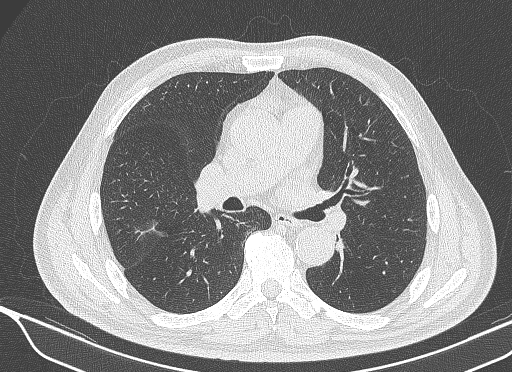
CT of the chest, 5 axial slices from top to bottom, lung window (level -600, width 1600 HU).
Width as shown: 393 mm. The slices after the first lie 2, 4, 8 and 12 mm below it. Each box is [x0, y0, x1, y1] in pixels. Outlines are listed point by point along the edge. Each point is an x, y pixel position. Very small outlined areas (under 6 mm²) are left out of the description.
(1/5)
Nodule within the mid right lung, with aerated lung around it, about 24 x 18 mm in this plane. Location on the image: [135, 220, 165, 239].
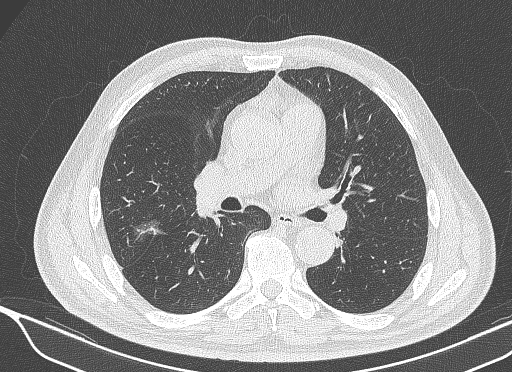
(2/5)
It measures about 2.6 x 1.9 cm on this slice. Location on the image: [134, 219, 167, 240].
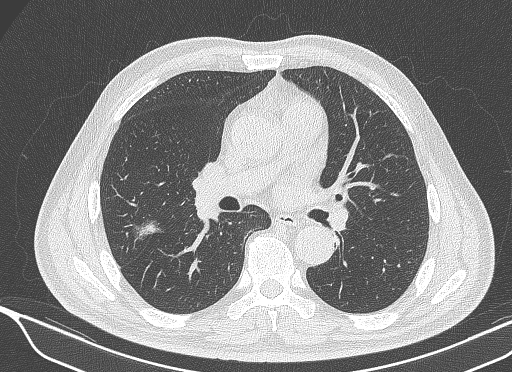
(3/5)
It measures about 25 x 18 mm on this slice. Its bounding box is [135, 220, 166, 239].
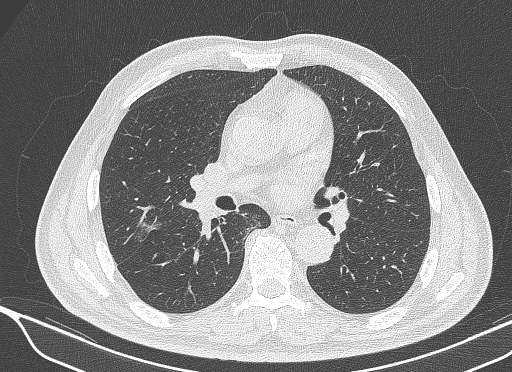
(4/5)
The nodule measures about 2.4 x 1.8 cm here. Its outline runs through 154,218 158,219 158,221 161,224 162,230 158,231 155,228 150,231 148,233 148,236 144,238 142,241 140,242 137,241 136,237 139,229 137,225 147,220 152,220.
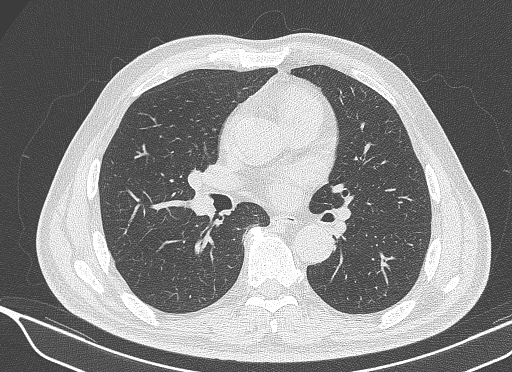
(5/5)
The nodule measures about 1.6 x 1.1 cm here. It lies within [141, 222, 158, 235].
Impression: Nodule measuring 26 x 19 mm on its widest slice and 16 mm from top to bottom, volume about 2.8 mL. Concerning for primary lung cancer.